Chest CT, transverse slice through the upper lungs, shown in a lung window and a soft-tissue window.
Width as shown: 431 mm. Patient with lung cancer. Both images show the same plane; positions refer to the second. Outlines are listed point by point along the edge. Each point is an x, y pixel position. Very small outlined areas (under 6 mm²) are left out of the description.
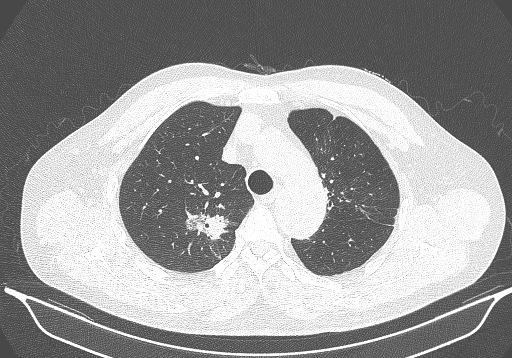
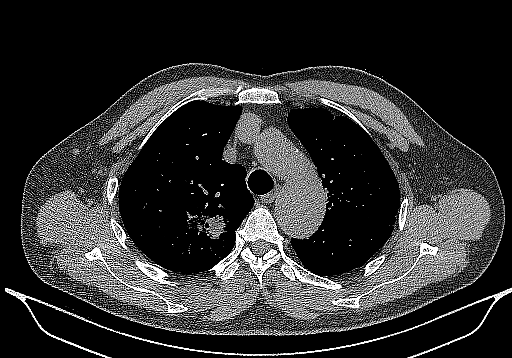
On this image: This slice shows a mass in the upper right lung, toward the back, about 3.8 x 2.5 cm. Outline: 189,211 193,212 194,214 199,214 203,216 228,216 229,223 224,228 224,234 218,239 211,241 203,232 200,233 197,230 188,229 186,223 186,214.
IMPRESSION: In keeping with the known lung cancer.